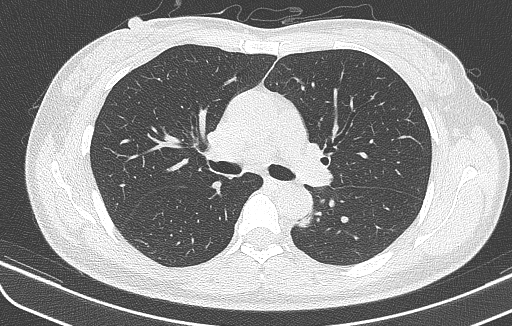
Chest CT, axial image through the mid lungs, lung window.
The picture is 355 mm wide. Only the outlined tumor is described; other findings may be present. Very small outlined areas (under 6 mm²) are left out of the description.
FINDINGS: A nodule is seen within the mid left lung, posteriorly; it measures about 18 x 9 mm here.
Impression: Suspicious for primary lung cancer.